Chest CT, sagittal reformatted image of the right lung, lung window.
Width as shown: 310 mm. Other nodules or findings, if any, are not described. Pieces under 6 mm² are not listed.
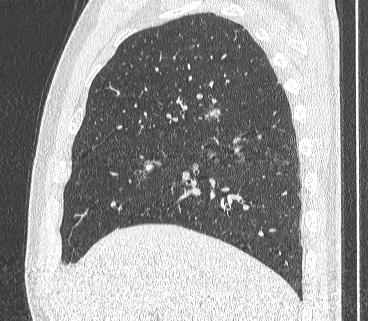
On this image: There is a nodule within the mid right lung, with aerated lung around it, measuring about 20 x 17 mm on this plane.
IMPRESSION: Primary lung cancer should be considered.